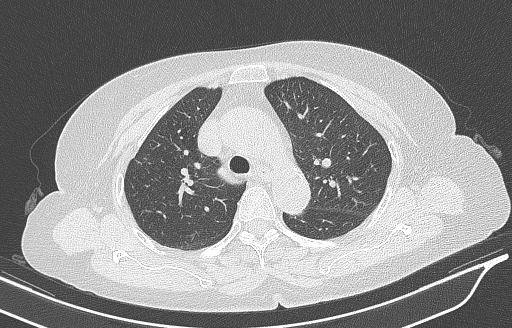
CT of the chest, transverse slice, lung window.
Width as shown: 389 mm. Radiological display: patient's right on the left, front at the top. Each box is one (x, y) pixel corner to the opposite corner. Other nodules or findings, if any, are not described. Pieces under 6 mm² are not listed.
- Findings: This slice shows a nodule in the right lung, surrounded by aerated lung, about 1.3 x 1.1 cm. The tumor is larger on the slices below.
- Position: Its bounding box is (135, 155) to (150, 168).